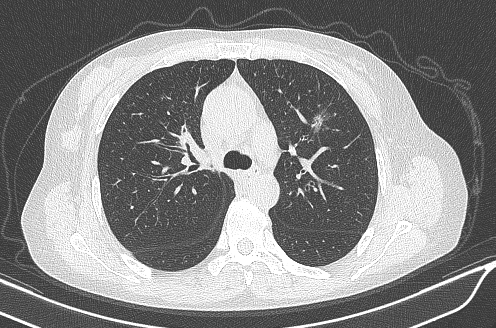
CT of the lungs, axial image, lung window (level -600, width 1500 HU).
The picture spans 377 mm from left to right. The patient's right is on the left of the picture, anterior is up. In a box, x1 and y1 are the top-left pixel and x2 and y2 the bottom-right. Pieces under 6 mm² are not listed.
Findings: A nodule is seen in the left lung, surrounded by aerated lung, anteriorly; it measures about 22 x 15 mm here. Position: x1=313 y1=106 x2=331 y2=132.
Impression: Primary lung cancer should be considered.